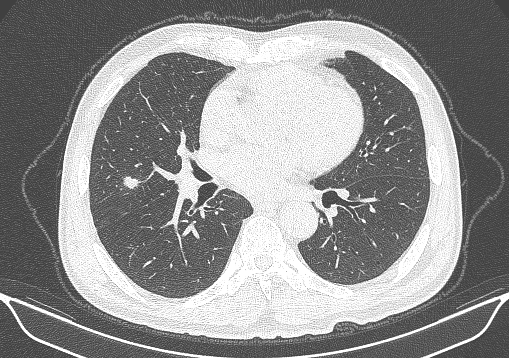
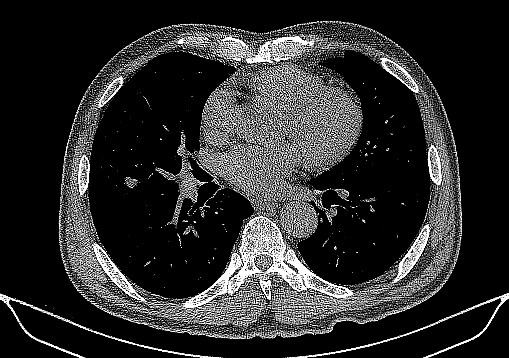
CT of the chest, transverse slice, lung window, then mediastinal window.
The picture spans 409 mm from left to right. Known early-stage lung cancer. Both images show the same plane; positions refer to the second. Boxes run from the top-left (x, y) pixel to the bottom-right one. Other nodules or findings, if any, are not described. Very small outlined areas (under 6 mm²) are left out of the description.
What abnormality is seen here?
A solid nodule is seen in the right lung, surrounded by aerated lung; it measures about 14 x 13 mm here. This is the known early-stage lung cancer.
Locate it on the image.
Its bounding box is (123, 175) to (139, 189).